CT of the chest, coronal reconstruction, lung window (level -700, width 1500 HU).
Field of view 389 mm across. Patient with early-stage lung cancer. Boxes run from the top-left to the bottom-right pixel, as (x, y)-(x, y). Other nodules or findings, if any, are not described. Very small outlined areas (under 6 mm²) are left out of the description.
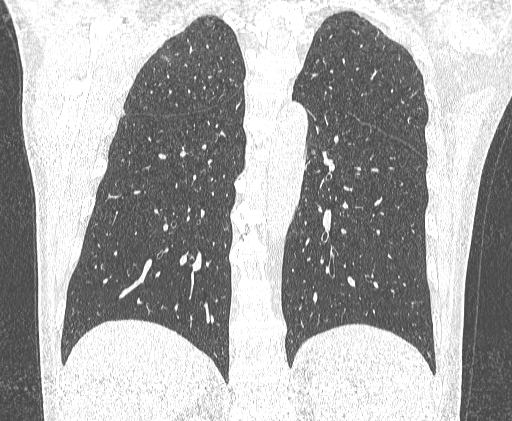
Description: This plane shows a nodule in the upper right lung, surrounded by aerated lung, about 9 x 7 mm. Only the margin of the tumor lies in this plane. Its bounding box is (163, 54)-(172, 61).